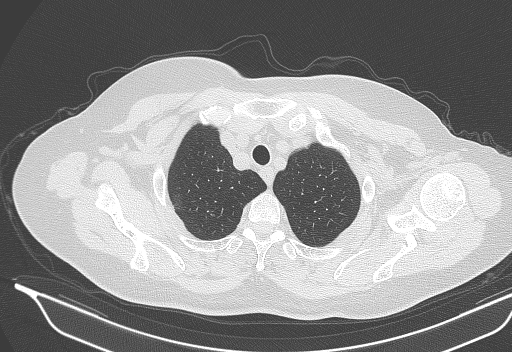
Chest CT, series of 6 axial images, cranial to caudal, lung window settings.
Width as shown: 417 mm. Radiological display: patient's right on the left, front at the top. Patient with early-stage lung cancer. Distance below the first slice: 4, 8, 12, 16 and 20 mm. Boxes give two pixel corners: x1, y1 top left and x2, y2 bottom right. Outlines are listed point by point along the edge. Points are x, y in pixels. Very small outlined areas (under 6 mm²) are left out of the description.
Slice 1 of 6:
Lesion in the upper right lung, about 10 x 6 mm in this plane. This slice lies near the upper end of the tumor. Its bounding box is x1=173 y1=199 x2=179 y2=210.
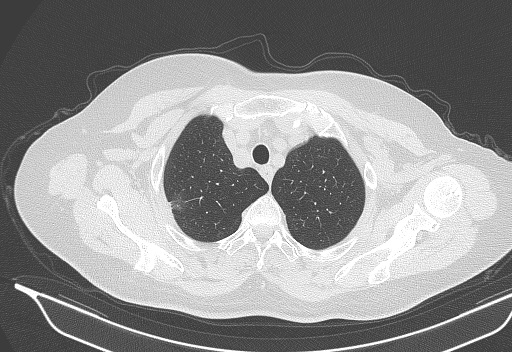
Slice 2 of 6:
Lesion in the upper right lung, about 16 x 14 mm in this plane. It lies within x1=173 y1=197 x2=190 y2=213.
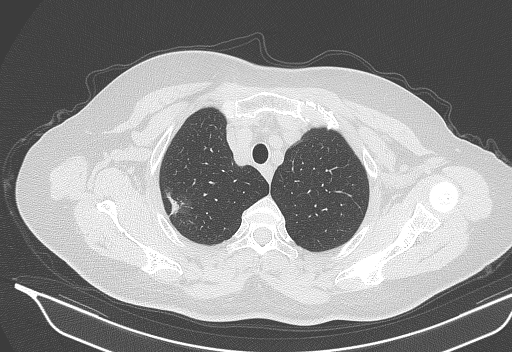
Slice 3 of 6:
This slice shows a mass in the upper right lung, surrounded by aerated lung, about 3.6 x 2.0 cm. Its outline runs through 166,188 169,189 174,197 181,195 187,197 190,200 191,202 190,204 191,209 189,214 191,220 190,223 188,224 185,223 182,216 178,214 175,215 171,213 170,203 163,192 164,189.
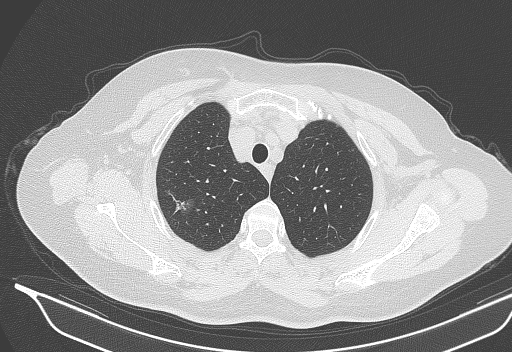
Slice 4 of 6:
The lesion measures about 21 x 18 mm here. Position: x1=170 y1=195 x2=195 y2=215.
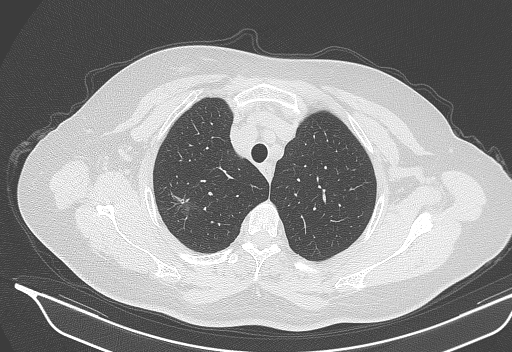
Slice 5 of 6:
At this level it is about 25 x 19 mm. Position: x1=170 y1=193 x2=200 y2=215.
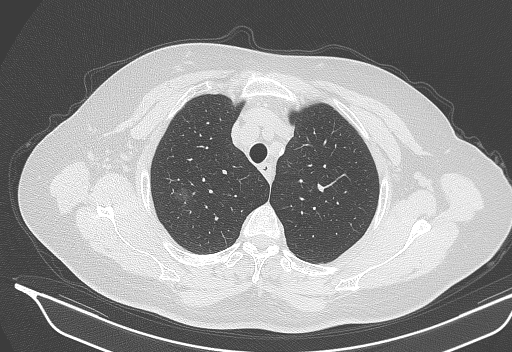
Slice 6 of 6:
Three separate areas of tumor are outlined on this slice. The tumor lies within the upper right lung, with aerated lung around it. Part 1 measures about 1.7 x 1.1 cm. Part 2 measures about 10 x 8 mm. Part 3 measures about 4 by 4 mm. Part 1. Its bounding box is x1=170 y1=188 x2=189 y2=199. Part 2. Position: x1=176 y1=203 x2=186 y2=212. Part 3. It lies within x1=187 y1=208 x2=191 y2=211.
IMPRESSION: Mass measuring 36 by 20 mm on its widest slice and 26 mm from top to bottom, volume about 4.9 mL. In keeping with the known early-stage lung cancer.